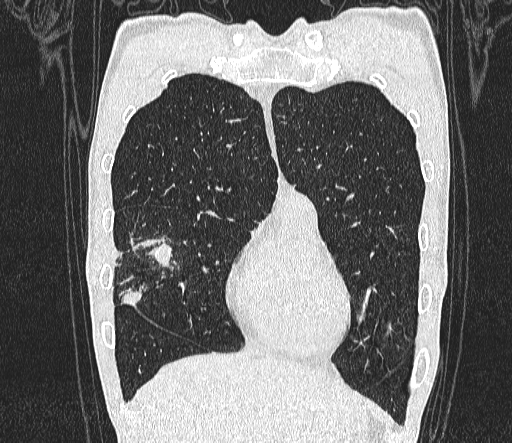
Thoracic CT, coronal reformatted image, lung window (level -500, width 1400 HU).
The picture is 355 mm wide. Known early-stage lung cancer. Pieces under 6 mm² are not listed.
On this image: This plane shows a lesion in the right lung, surrounded by aerated lung, about 2.6 x 1.6 cm. Only the margin of the tumor lies in this plane.